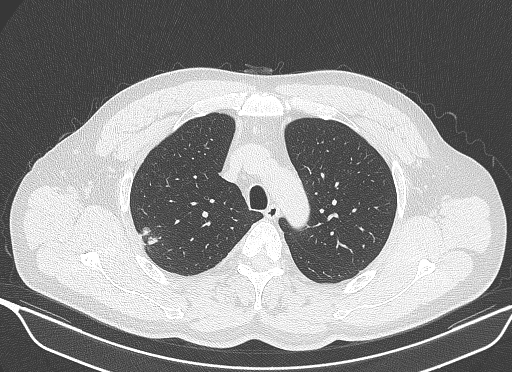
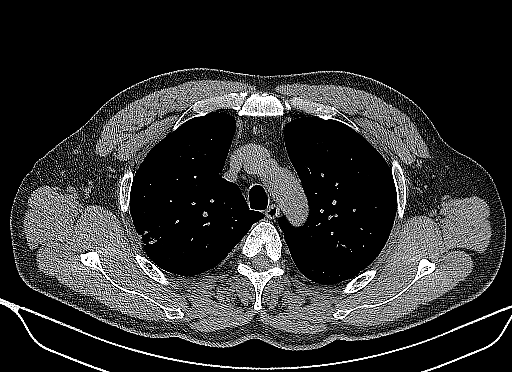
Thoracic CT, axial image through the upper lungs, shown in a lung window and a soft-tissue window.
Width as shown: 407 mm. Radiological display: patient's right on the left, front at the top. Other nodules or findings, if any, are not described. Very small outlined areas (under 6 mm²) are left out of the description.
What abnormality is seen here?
A nodule is seen in the upper right lung, posteriorly; it measures about 1.7 x 1.2 cm here. Primary lung cancer should be considered.